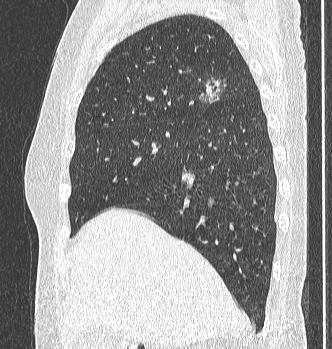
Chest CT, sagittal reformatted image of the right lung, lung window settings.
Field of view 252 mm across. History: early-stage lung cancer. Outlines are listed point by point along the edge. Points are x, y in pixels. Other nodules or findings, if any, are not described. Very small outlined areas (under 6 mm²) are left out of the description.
On this image: A nodule is seen in the upper right lung, surrounded by aerated lung, posteriorly; it measures about 26 by 19 mm here. Its outline runs through 210,74 215,74 216,76 224,80 225,84 223,91 218,102 201,103 199,99 199,93 204,88 204,82 206,81.
Conclusion: This is the known early-stage lung cancer.